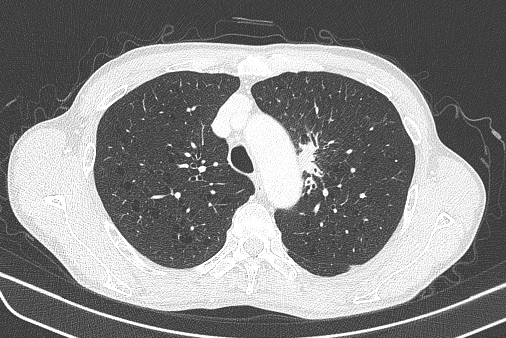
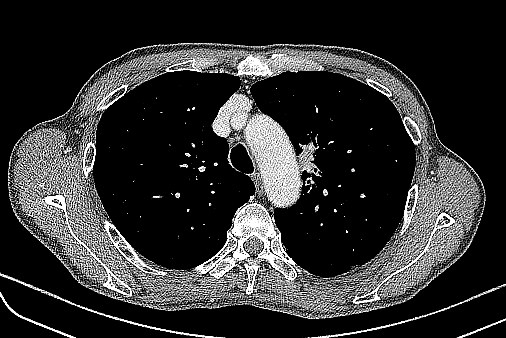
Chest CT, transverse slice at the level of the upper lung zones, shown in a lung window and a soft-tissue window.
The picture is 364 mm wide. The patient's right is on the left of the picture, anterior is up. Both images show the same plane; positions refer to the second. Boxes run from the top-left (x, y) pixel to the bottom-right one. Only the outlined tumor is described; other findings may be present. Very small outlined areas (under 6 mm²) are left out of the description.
{"findings": "Lesion in the upper left lung, about 27 by 16 mm in this plane. This slice lies near the lower end of the tumor.", "appearance": "It has a median CT number of about 75 HU.", "position": "(300, 139) to (321, 175)."}